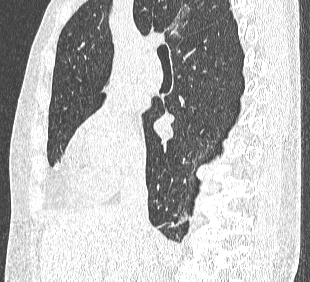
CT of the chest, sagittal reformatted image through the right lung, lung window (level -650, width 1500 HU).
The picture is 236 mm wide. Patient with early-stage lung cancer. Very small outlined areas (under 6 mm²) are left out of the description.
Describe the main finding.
A mass is seen within the right lung; it measures about 31 by 13 mm here. This is the known early-stage lung cancer.